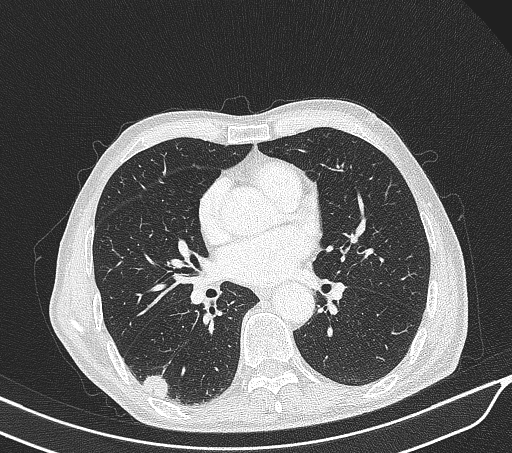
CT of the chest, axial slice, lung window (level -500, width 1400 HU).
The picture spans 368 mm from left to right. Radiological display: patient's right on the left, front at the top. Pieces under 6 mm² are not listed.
On this image: There is a solid nodule within the right lung, toward the back, measuring about 2.0 x 1.6 cm on this slice.
Summary: Suspicious for primary lung cancer.